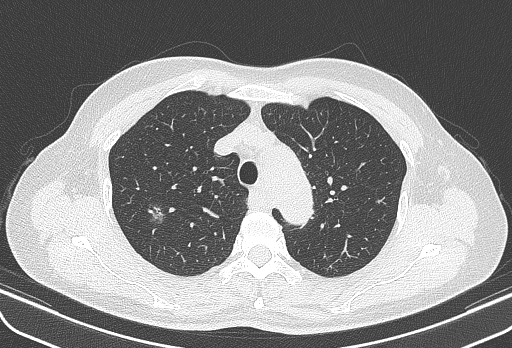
CT of the lungs, axial image at the level of the upper lung zones, lung window settings.
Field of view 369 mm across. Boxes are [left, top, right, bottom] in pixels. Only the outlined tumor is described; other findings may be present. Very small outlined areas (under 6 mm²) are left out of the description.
This slice shows a nodule within the upper right lung, with aerated lung around it, about 1.6 x 1.2 cm. It lies within [148, 204, 164, 224]. Suspicious for primary lung cancer.